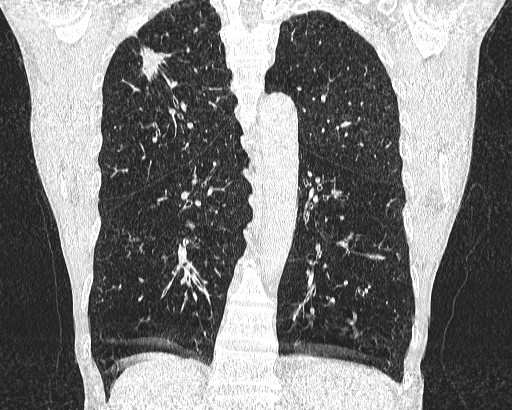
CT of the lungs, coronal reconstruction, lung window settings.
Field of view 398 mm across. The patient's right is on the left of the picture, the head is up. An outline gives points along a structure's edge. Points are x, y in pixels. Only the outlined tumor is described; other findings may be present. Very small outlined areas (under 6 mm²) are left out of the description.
There is a solid nodule in the upper right lung, surrounded by aerated lung, measuring about 30 by 24 mm on this plane. Its outline runs through 143,45 149,45 153,50 157,48 166,53 163,62 161,62 158,77 154,77 152,81 149,81 145,73 141,71 143,63 141,58 136,55 142,50. Primary lung cancer should be considered.